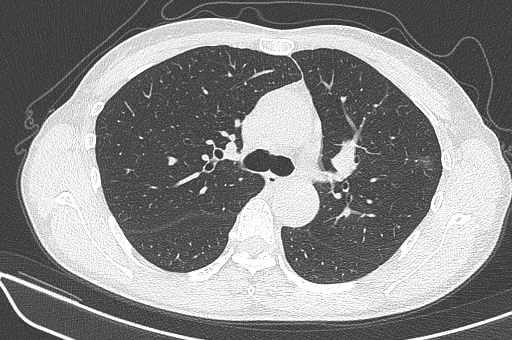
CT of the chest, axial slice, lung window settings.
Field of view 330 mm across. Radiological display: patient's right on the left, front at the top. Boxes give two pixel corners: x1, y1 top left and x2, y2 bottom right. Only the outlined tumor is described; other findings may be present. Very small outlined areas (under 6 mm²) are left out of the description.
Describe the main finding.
This slice shows a nodule within the left lung, with aerated lung around it, about 13 x 10 mm. This slice lies near the lower end of the tumor.
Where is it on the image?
Position: x1=415 y1=155 x2=432 y2=168.